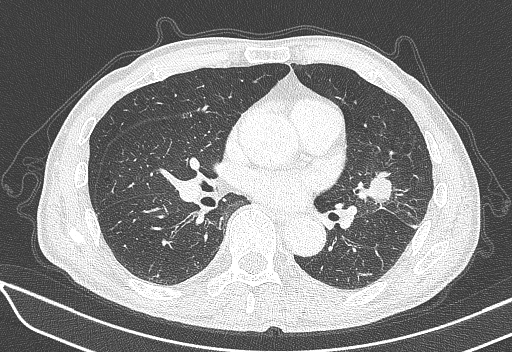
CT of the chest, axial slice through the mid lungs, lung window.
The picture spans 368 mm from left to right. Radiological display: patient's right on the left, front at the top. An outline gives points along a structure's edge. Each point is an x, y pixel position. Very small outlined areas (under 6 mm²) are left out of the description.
Description: Lesion within the mid left lung, about 19 by 18 mm in this plane. The tumor is larger on the slices above. Its outline runs through 378,175 386,177 391,187 390,195 384,200 381,199 375,200 370,197 367,193 368,191 367,186 369,182 372,181.